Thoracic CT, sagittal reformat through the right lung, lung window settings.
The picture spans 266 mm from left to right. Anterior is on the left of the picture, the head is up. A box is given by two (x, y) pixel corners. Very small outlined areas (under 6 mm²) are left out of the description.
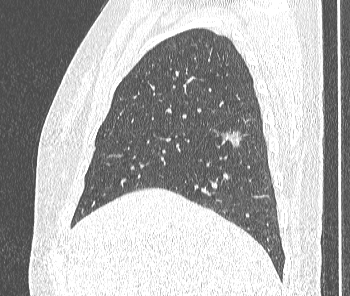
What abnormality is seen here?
There is a nodule within the mid right lung, with aerated lung around it, posteriorly, measuring about 1.9 x 1.6 cm on this plane. Concerning for primary lung cancer.
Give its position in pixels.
Position: (223, 129)-(243, 149).